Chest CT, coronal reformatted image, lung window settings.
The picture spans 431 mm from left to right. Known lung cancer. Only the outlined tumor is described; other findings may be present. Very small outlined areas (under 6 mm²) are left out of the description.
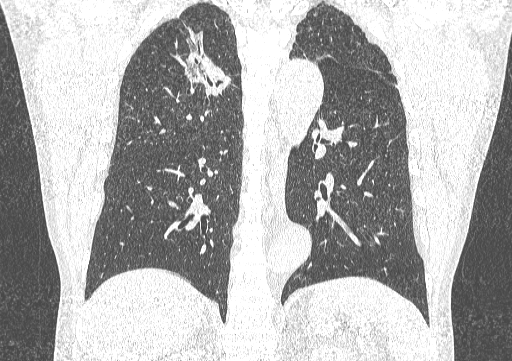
Mass within the upper right lung, about 61 by 36 mm in this plane. This is the known lung cancer.